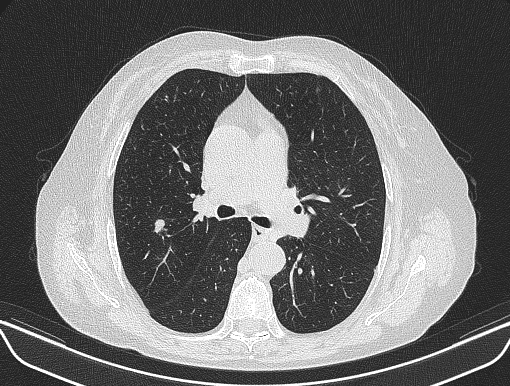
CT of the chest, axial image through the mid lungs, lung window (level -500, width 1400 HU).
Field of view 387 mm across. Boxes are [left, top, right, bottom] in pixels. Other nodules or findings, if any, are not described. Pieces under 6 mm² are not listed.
Findings: There is a nodule within the mid right lung, with aerated lung around it, measuring about 1.4 x 1.0 cm on this slice. Location on the image: [154, 219, 166, 236].
Summary: Primary lung cancer should be considered.